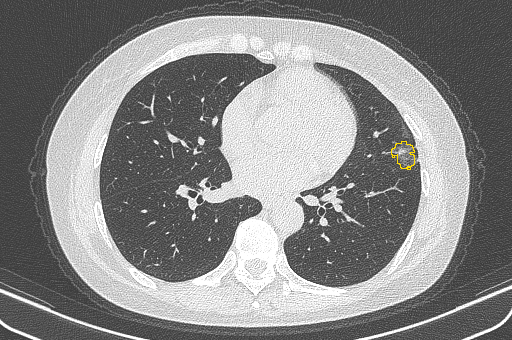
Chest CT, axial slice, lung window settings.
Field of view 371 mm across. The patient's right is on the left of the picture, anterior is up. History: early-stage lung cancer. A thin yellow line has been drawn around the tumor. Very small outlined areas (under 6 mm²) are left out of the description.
{"findings": "This slice shows a nodule within the left lung, with aerated lung around it, about 19 x 17 mm.", "impression": "In keeping with the known early-stage lung cancer."}